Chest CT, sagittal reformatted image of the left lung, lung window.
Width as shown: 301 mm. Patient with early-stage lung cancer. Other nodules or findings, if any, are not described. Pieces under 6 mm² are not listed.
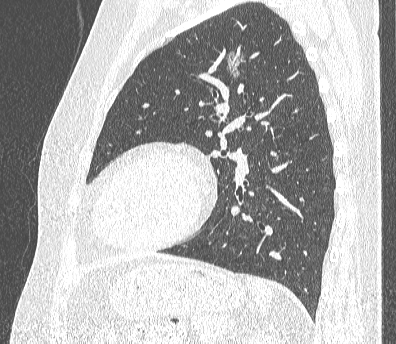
{"findings": "A nodule is seen within the upper left lung, with aerated lung around it; it measures about 24 by 17 mm here.", "impression": "In keeping with the known early-stage lung cancer."}